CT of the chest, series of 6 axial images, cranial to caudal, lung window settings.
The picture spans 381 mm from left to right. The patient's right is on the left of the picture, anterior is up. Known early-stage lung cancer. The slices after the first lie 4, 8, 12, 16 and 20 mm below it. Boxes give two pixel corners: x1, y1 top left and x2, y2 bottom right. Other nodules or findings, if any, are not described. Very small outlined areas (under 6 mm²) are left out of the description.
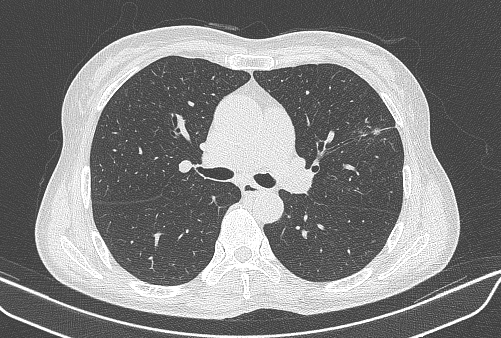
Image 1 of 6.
The outlined tumor is cut in two separate parts on this slice. The tumor lies within the mid left lung, with aerated lung around it. Part 1 measures about 16 by 9 mm. Part 2 measures about 5 by 5 mm. The tumor is larger on the slices below. Part 1. Location on the image: x1=362 y1=129 x2=381 y2=139. Part 2. Location on the image: x1=355 y1=130 x2=360 y2=135.
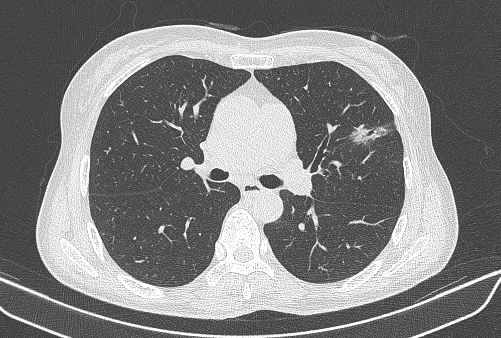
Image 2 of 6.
This slice shows a mass in the mid left lung, surrounded by aerated lung, about 3.0 x 1.9 cm.
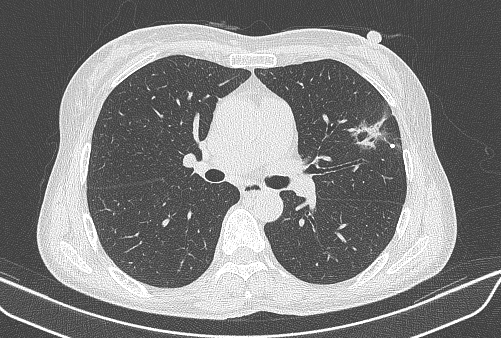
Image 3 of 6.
It measures about 31 by 24 mm on this slice.
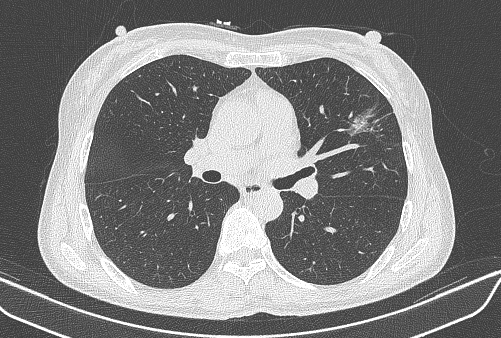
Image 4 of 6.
It measures about 25 x 21 mm on this slice.
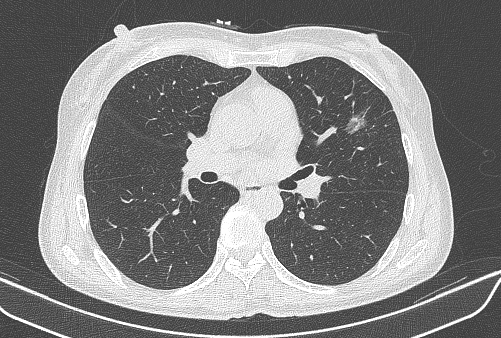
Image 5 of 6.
It measures about 20 by 14 mm on this slice.
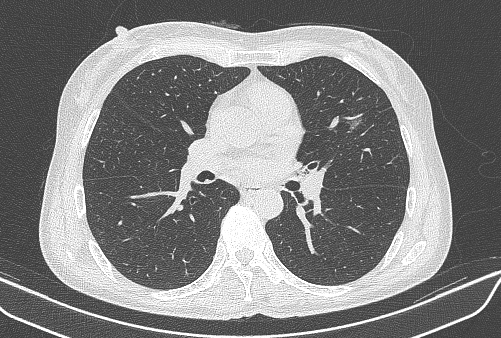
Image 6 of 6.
The lesion measures about 14 x 11 mm here. The tumor is larger on the slices above. Location on the image: x1=348 y1=115 x2=362 y2=131.
Conclusion: Mass measuring 31 by 24 mm on its widest slice and 25 mm from top to bottom, volume about 6 mL. This is the known early-stage lung cancer.